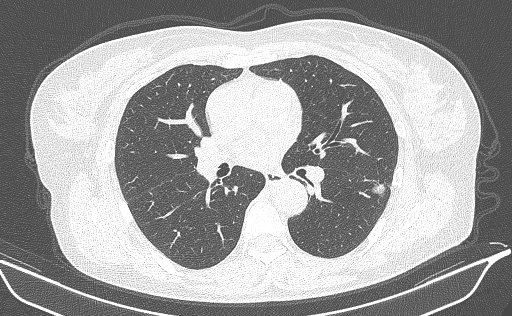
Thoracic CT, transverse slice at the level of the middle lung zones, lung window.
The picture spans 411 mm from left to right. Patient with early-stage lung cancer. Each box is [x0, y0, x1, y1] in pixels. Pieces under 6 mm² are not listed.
- Findings: A nodule is seen within the mid left lung, with aerated lung around it; it measures about 15 by 14 mm here.
- Position: [371, 182, 388, 198].
- Impression: In keeping with the known early-stage lung cancer.